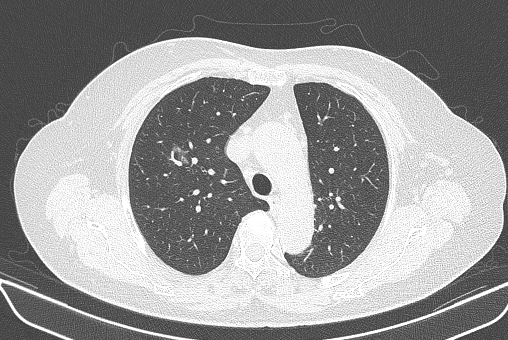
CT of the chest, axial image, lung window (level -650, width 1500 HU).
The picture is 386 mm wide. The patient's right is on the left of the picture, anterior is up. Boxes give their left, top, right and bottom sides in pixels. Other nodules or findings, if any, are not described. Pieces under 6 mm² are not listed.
On this image: A nodule is seen within the upper right lung, with aerated lung around it; it measures about 19 by 17 mm here. Location on the image: left=167, top=146, right=189, bottom=168.
Impression: Concerning for primary lung cancer.